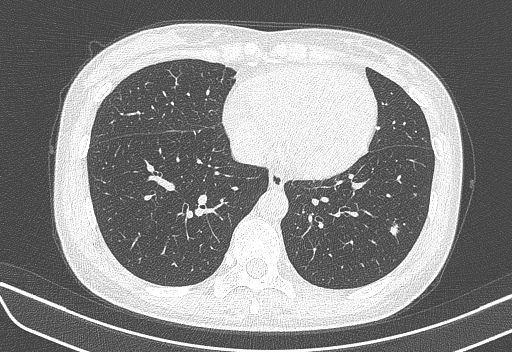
Chest CT, 5 axial slices from top to bottom, lung window (level -650, width 1500 HU).
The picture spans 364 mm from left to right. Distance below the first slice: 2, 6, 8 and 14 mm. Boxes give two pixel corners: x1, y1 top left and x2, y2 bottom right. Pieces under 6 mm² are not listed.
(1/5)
There is a nodule within the lower left lung, with aerated lung around it, posteriorly, measuring about 11 by 9 mm on this slice. The tumor is larger on the slices below. Position: x1=390 y1=224 x2=401 y2=234.
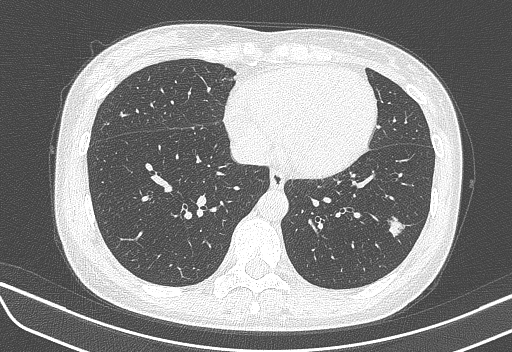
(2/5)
It measures about 1.5 x 1.2 cm on this slice. It lies within x1=389 y1=217 x2=404 y2=236.
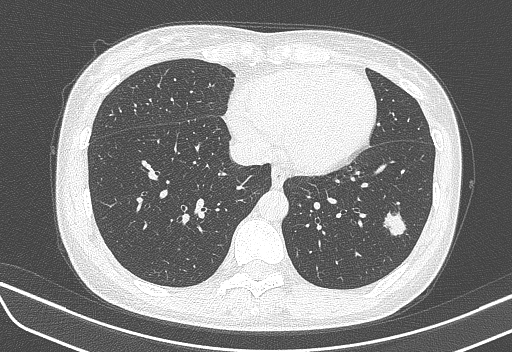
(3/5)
The solid nodule measures about 2.2 x 1.6 cm here. It lies within x1=384 y1=210 x2=407 y2=238.
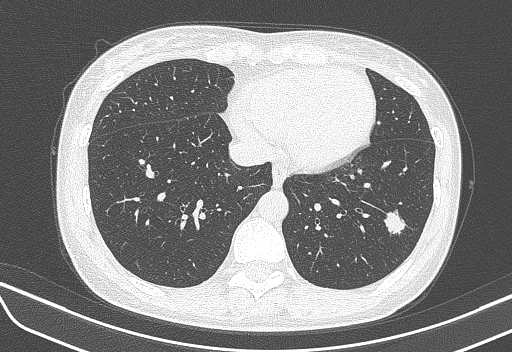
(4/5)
The solid nodule measures about 20 by 15 mm here. Location on the image: x1=384 y1=211 x2=405 y2=236.
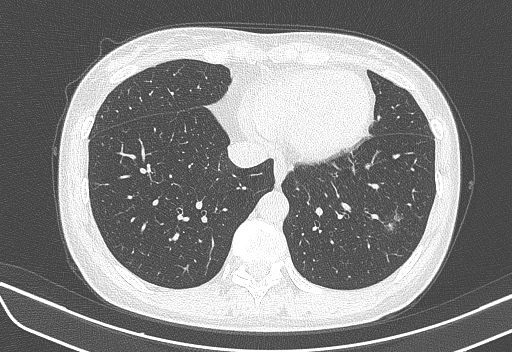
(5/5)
It measures about 15 x 12 mm on this slice. Location on the image: x1=384 y1=212 x2=400 y2=230.
Conclusion: The solid nodule measures 22 x 16 mm at its widest and spans 20 mm craniocaudally. Primary lung cancer should be considered.